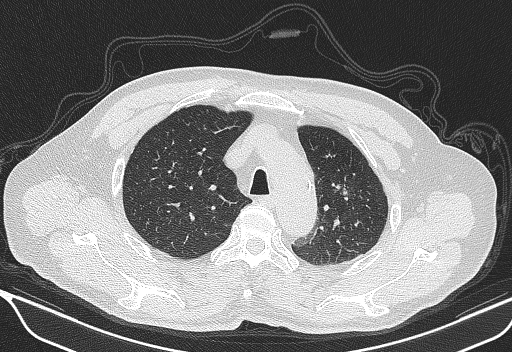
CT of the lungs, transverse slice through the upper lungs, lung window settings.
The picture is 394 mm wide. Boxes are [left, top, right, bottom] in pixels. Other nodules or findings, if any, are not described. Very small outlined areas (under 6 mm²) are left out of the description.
On this image: There is a nodule in the upper left lung, surrounded by aerated lung, measuring about 8 x 6 mm on this slice. The tumor is larger on the slices below. Location on the image: [342, 188, 349, 198].